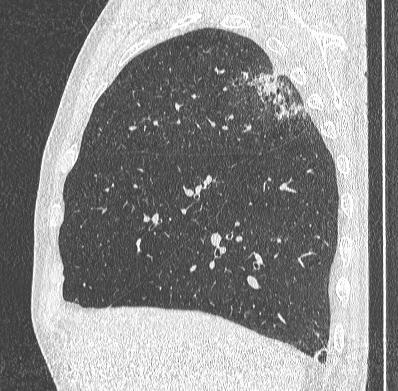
CT of the lungs, sagittal reformatted image of the right lung, lung window.
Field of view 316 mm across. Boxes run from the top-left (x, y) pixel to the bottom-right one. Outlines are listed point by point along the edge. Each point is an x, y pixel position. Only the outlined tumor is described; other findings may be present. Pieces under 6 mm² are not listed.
On this image: The outlined tumor is cut in two separate parts on this plane. The tumor lies within the upper right lung, posteriorly. Part 1 measures about 25 x 19 mm. Part 2 measures about 5 x 5 mm. Only the margin of the tumor lies in this plane. Part 1. Outline: 265,73 272,73 273,78 279,82 279,86 283,90 282,99 277,101 275,100 274,102 272,102 271,100 264,99 260,95 261,88 259,86 259,83 264,78. Part 2. Position: (280, 111) to (285, 116).